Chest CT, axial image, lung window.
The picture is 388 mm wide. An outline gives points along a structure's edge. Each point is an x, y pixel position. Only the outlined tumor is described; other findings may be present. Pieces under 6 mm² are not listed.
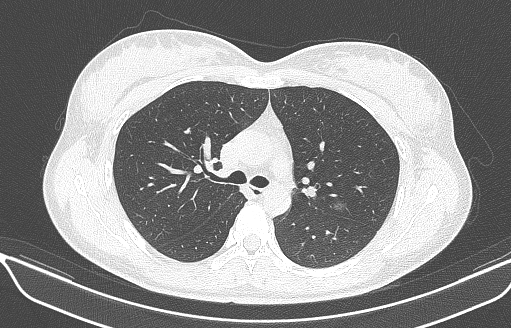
Findings: There is a nodule within the left lung, with aerated lung around it, measuring about 9 x 8 mm on this slice. Its outline runs through 338,200 341,200 344,206 343,209 339,211 334,208 335,203.
Impression: Concerning for primary lung cancer.